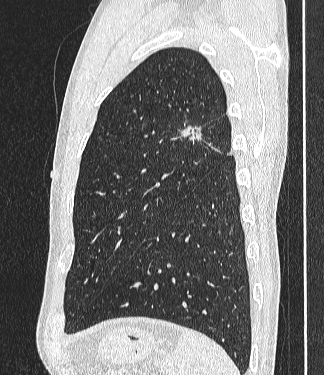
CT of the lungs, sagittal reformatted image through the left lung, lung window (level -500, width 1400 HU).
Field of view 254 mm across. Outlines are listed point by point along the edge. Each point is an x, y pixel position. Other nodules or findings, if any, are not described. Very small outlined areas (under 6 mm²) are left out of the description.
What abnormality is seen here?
Nodule in the left lung, surrounded by aerated lung, about 19 x 16 mm in this plane. Suspicious for primary lung cancer.
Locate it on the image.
Outline: 185,125 194,126 199,125 201,133 201,141 189,141 186,137 182,137 181,130 183,130 185,128.